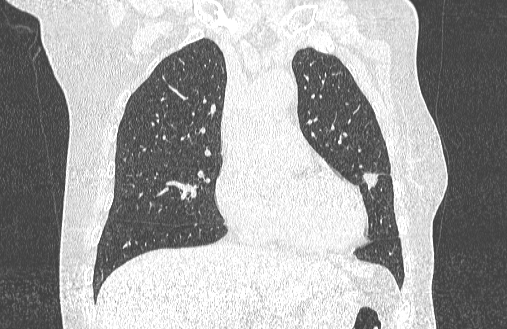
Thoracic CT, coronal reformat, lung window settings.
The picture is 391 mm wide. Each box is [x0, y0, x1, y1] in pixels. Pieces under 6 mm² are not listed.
- Findings: This plane shows a solid nodule in the left lung, surrounded by aerated lung, about 1.5 x 1.5 cm.
- Position: Its bounding box is [362, 170, 378, 188].
- Impression: Suspicious for primary lung cancer.